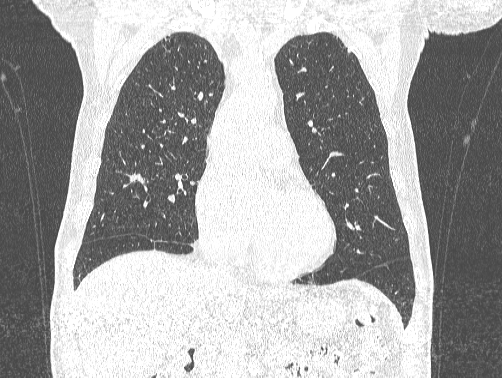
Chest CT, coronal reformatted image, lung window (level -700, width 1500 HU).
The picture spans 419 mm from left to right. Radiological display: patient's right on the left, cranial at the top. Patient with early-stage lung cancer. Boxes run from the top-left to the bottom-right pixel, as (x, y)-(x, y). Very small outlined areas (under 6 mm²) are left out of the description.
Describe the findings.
There is a solid nodule in the mid right lung, surrounded by aerated lung, measuring about 15 by 12 mm on this plane. This is the known early-stage lung cancer.
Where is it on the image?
Position: (128, 171)-(145, 185).